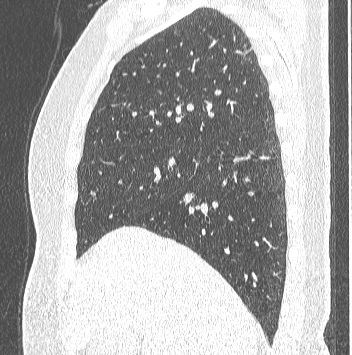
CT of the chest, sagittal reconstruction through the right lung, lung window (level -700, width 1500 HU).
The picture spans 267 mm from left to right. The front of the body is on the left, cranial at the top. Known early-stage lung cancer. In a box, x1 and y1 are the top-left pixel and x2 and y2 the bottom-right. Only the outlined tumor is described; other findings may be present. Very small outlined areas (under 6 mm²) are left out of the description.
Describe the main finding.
Nodule in the upper right lung, surrounded by aerated lung, posteriorly, about 1.4 x 1.3 cm in this plane. In keeping with the known early-stage lung cancer.
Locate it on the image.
It lies within x1=234 y1=46 x2=250 y2=61.